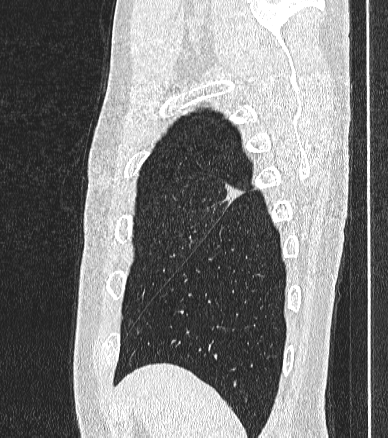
CT of the lungs, sagittal reconstruction of the right lung, lung window.
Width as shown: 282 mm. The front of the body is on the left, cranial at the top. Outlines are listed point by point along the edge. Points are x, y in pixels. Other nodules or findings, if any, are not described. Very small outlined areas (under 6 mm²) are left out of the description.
- Findings: This plane shows a nodule in the mid right lung, surrounded by aerated lung, about 1.5 x 1.2 cm.
- Position: (226, 184) (233, 184) (235, 189) (243, 189) (244, 193) (241, 194) (239, 197) (235, 197) (234, 199) (230, 200) (228, 199) (228, 195) (225, 193).
- Impression: Concerning for primary lung cancer.